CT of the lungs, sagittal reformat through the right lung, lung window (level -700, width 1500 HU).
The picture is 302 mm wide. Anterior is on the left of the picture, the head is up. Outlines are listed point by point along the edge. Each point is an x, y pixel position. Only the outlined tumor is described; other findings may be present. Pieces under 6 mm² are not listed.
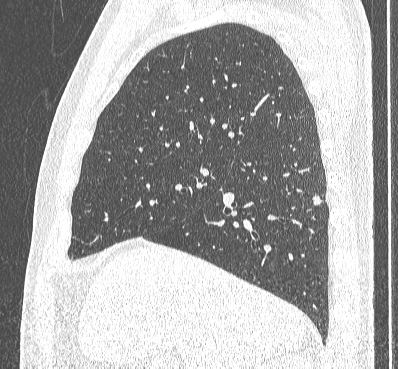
Description: Nodule within the right lung, with aerated lung around it, posteriorly, about 12 by 10 mm in this plane. Outline: 314,193 320,193 322,202 319,206 314,206 312,202 312,196.
Summary: Concerning for primary lung cancer.